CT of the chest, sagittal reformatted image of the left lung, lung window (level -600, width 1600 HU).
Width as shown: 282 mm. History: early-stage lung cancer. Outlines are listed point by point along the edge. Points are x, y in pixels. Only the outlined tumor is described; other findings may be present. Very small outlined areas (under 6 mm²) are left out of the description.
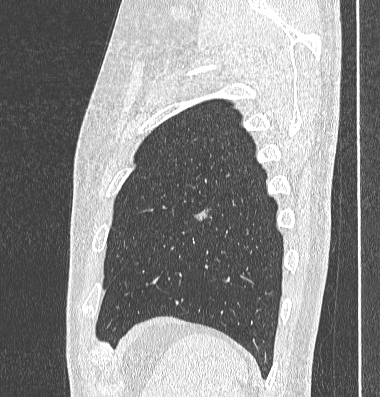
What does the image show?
A nodule is seen in the left lung, surrounded by aerated lung; it measures about 16 x 10 mm here. This is the known early-stage lung cancer.
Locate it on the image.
Its outline runs through 204,206 209,206 208,217 206,217 205,220 202,221 194,219 194,213 202,210.